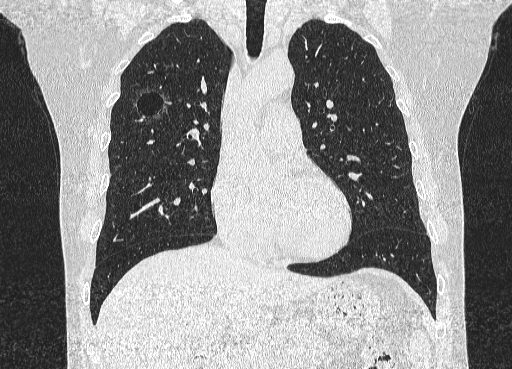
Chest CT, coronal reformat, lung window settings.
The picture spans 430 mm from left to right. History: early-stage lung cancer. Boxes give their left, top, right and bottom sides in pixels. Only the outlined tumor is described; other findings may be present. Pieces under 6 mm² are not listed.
On this image: This plane shows a mass within the right lung, with aerated lung around it, about 34 by 32 mm. Location on the image: left=132, top=86, right=169, bottom=122.
Impression: In keeping with the known early-stage lung cancer.